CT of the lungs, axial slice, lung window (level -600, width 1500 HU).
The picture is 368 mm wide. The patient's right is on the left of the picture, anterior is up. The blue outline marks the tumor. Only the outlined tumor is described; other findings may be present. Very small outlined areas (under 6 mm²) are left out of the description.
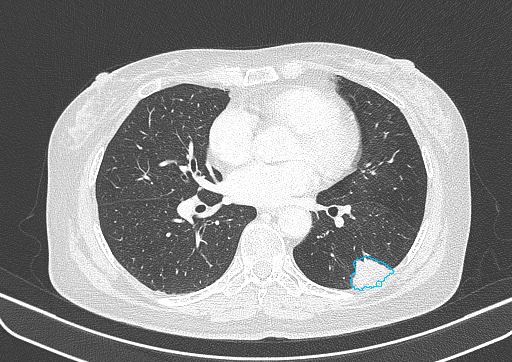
{"findings": "A solid mass is seen within the mid left lung, posteriorly; it measures about 31 x 23 mm here.", "impression": "Suspicious for primary lung cancer."}